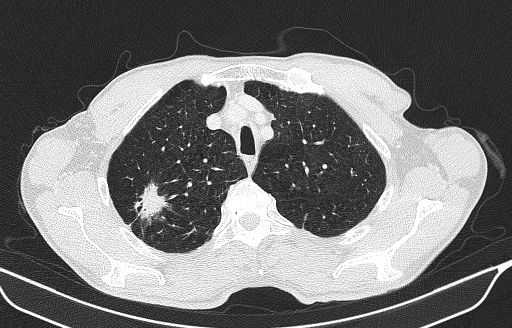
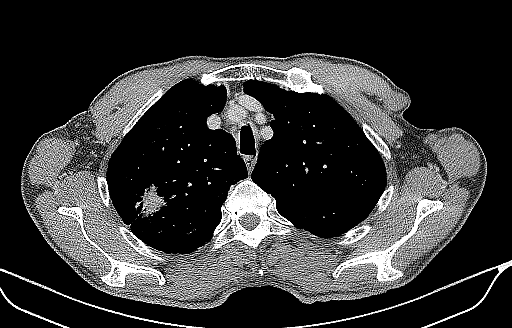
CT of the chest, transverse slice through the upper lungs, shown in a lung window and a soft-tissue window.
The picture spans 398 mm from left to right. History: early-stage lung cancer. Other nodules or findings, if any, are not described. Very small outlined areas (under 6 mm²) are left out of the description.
This slice shows a solid nodule within the upper right lung, with aerated lung around it, toward the back, about 29 x 26 mm. It has a median CT number of about 40 HU. This is the known early-stage lung cancer.